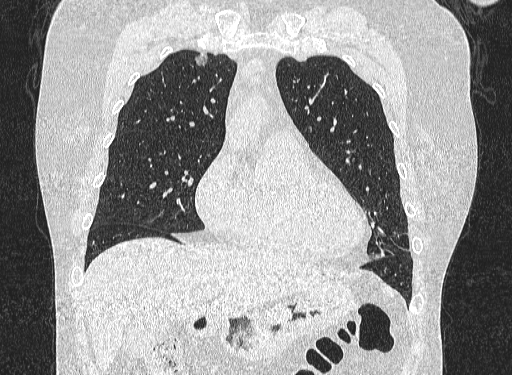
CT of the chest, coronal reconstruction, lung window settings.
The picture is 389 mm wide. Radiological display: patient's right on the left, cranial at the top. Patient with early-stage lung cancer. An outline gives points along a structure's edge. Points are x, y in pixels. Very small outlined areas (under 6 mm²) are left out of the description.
Description: A nodule is seen in the upper right lung; it measures about 13 x 10 mm here. Outline: (200, 54) (206, 55) (208, 57) (208, 61) (206, 65) (202, 65) (199, 67) (197, 63) (193, 62) (193, 58) (196, 55).
Impression: In keeping with the known early-stage lung cancer.